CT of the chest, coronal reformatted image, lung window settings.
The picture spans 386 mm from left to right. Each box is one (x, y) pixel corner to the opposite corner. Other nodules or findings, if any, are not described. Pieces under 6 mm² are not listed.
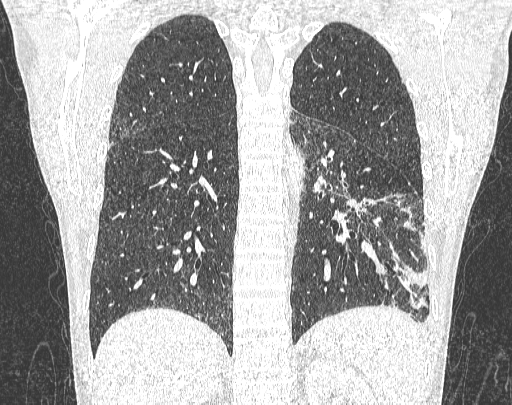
- Findings: A lesion is seen in the left lung; it measures about 9 x 8 mm here. This plane passes near the tumor's edge.
- Position: (357, 207) to (367, 214).